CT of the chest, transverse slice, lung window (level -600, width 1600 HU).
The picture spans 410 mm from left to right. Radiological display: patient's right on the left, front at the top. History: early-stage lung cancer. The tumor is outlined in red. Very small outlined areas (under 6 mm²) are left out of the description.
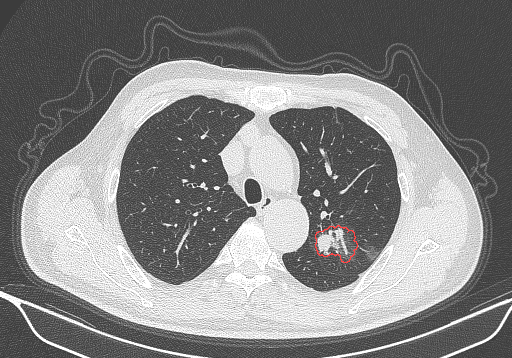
On this image: Mass within the upper left lung, with aerated lung around it, toward the back, about 34 by 27 mm in this plane.
Summary: This is the known early-stage lung cancer.